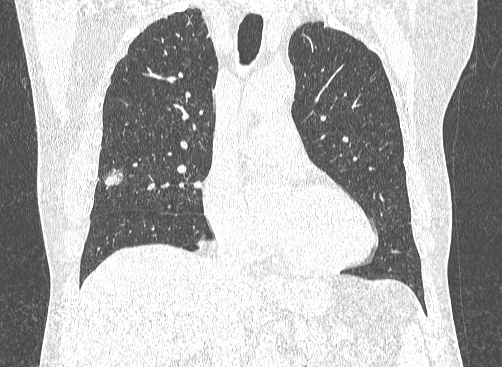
CT of the lungs, coronal reformat, lung window.
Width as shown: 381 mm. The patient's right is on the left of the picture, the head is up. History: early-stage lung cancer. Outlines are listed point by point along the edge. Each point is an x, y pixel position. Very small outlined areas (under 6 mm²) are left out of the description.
There is a nodule within the mid right lung, with aerated lung around it, measuring about 17 by 15 mm on this plane. Its edge follows (110, 170) (120, 170) (122, 174) (120, 187) (111, 187) (110, 185) (107, 187) (105, 185) (105, 179) (107, 178). In keeping with the known early-stage lung cancer.